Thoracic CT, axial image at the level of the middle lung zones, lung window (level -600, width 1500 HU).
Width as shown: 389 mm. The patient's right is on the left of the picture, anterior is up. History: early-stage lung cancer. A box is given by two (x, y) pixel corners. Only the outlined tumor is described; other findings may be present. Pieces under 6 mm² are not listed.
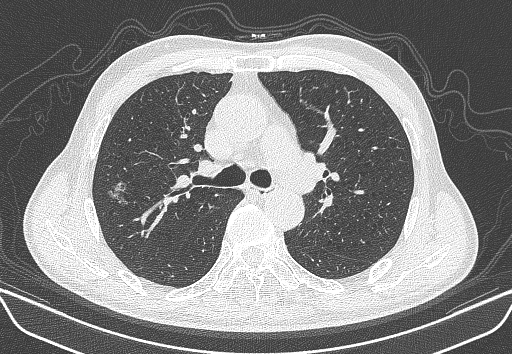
Findings: Nodule within the mid right lung, with aerated lung around it, about 2.0 x 1.6 cm in this plane. Position: (108, 182)-(130, 205).
IMPRESSION: In keeping with the known early-stage lung cancer.